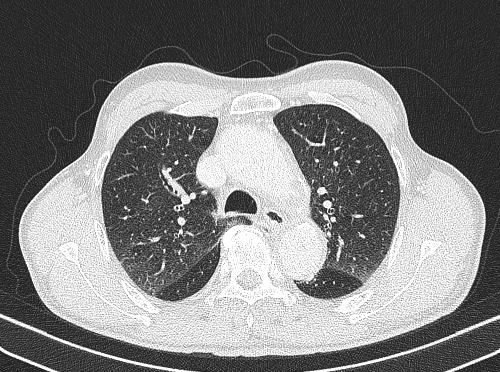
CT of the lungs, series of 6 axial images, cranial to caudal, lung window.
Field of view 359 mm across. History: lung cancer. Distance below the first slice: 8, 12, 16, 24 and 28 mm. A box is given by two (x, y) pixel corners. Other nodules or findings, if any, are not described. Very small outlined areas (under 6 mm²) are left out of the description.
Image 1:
There is a lesion in the right lung, surrounded by aerated lung, measuring about 8 x 8 mm on this slice. This slice lies near the upper end of the tumor. It lies within (142, 202)-(151, 211).
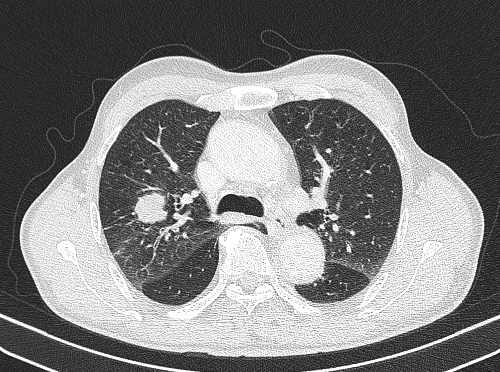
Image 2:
At this level it is about 2.7 x 2.5 cm.
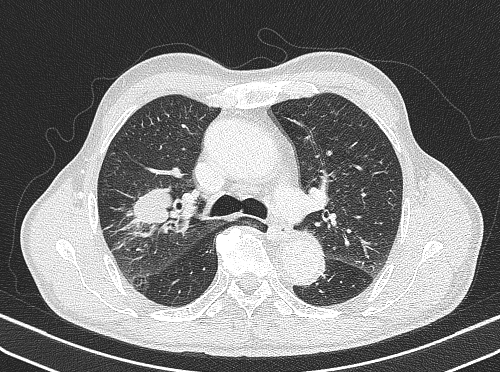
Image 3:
There is a mass within the mid right lung, measuring about 40 by 26 mm on this slice.
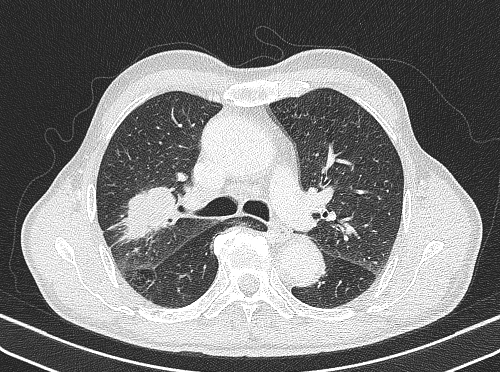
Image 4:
The solid mass measures about 48 x 32 mm here.
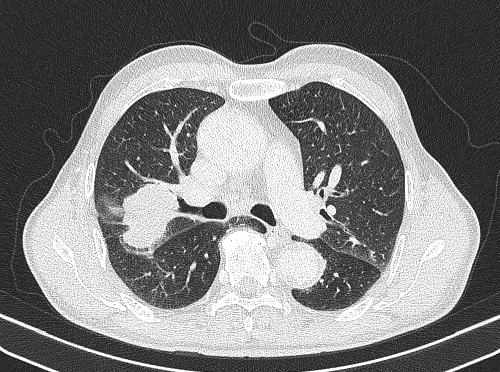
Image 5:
At this level it is about 5.1 x 4.0 cm.
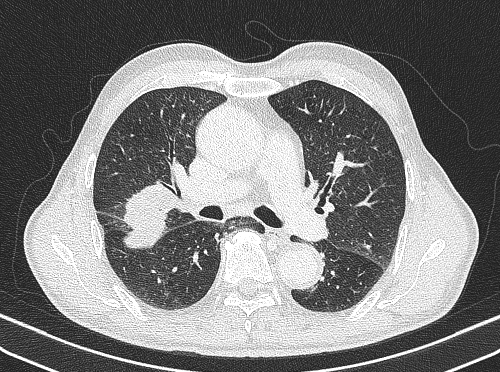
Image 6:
A solid mass is seen in the mid right lung, surrounded by aerated lung; it measures about 55 x 38 mm here.
Summary: Solid mass measuring 51 by 40 mm on its widest slice and 38 mm from top to bottom, volume about 30 mL. In keeping with the known lung cancer.